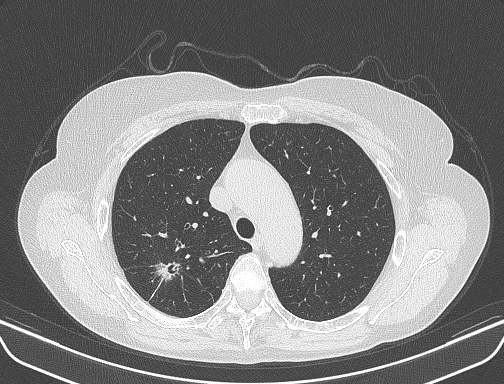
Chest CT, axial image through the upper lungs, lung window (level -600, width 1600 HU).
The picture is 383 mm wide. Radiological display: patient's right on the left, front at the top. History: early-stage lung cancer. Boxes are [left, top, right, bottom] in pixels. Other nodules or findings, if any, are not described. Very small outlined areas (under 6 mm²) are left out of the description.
This slice shows a nodule in the upper right lung, surrounded by aerated lung, toward the back, about 21 by 19 mm. Position: [154, 262, 180, 283]. This is the known early-stage lung cancer.